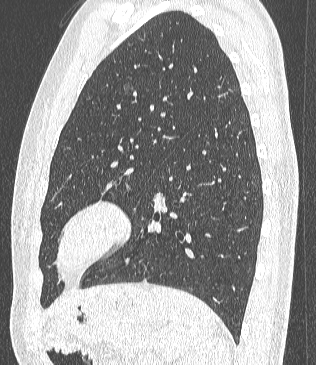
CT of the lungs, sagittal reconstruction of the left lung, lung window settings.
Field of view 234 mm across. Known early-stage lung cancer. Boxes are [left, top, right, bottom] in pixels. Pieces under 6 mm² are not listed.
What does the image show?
There is a nodule in the upper left lung, surrounded by aerated lung, measuring about 7 x 5 mm on this plane. This plane passes near the tumor's edge.
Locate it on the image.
Location on the image: [124, 84, 129, 92].